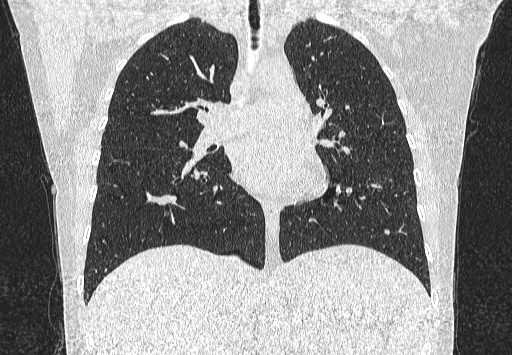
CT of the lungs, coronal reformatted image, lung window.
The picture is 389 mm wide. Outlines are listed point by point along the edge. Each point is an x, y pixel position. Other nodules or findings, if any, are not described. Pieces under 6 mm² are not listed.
There is a nodule within the left lung, with aerated lung around it, measuring about 12 x 8 mm on this plane. This plane passes near the tumor's edge. Outline: 370,180 373,183 380,183 381,189 374,190 369,185.